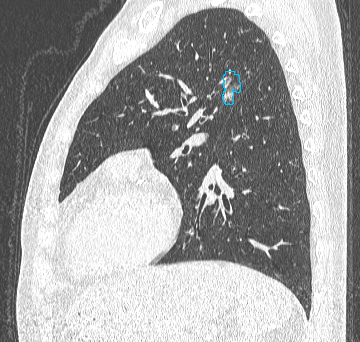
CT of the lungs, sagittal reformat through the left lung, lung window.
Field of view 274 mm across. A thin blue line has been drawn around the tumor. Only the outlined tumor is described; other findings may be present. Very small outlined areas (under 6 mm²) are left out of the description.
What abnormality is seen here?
There is a nodule within the upper left lung, with aerated lung around it, measuring about 25 by 14 mm on this plane. Concerning for primary lung cancer.